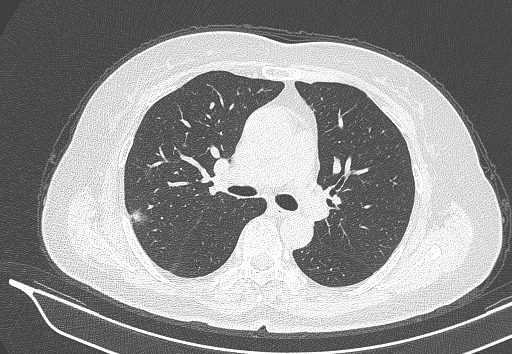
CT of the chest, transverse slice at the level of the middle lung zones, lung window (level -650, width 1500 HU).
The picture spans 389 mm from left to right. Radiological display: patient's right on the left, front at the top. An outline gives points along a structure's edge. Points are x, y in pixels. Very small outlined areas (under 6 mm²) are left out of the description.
Nodule within the mid right lung, about 1.8 x 1.3 cm in this plane. Its edge follows 130,208 132,209 135,208 139,211 142,211 147,217 148,220 143,226 140,224 136,226 134,222 131,220 130,218 131,214 128,211. Suspicious for primary lung cancer.